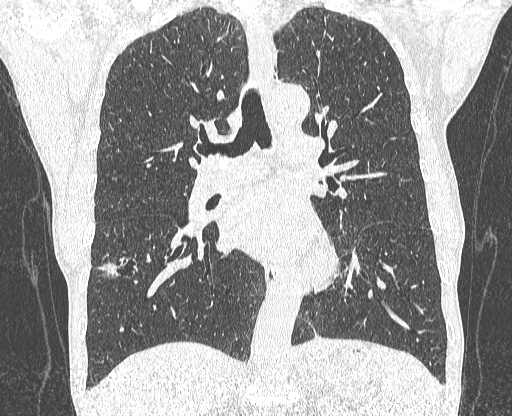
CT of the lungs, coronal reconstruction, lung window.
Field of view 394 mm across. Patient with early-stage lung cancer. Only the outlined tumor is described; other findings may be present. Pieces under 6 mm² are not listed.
{"findings": "A lesion is seen in the lower right lung, surrounded by aerated lung; it measures about 2.7 x 2.0 cm here.", "impression": "This is the known early-stage lung cancer."}